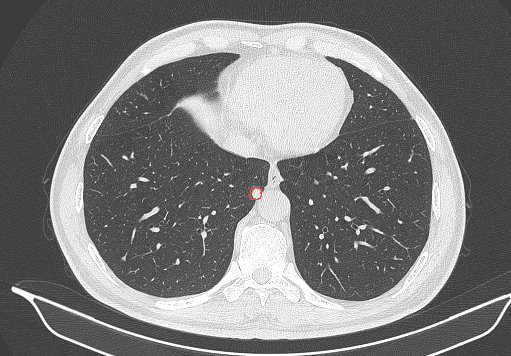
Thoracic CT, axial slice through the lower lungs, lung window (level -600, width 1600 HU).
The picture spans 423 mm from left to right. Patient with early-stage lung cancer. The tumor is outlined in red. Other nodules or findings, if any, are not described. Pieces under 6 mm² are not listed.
Description: Nodule in the chest, about 10 by 10 mm in this plane.
IMPRESSION: In keeping with the known early-stage lung cancer.